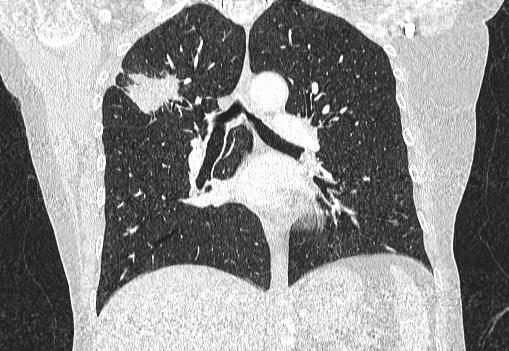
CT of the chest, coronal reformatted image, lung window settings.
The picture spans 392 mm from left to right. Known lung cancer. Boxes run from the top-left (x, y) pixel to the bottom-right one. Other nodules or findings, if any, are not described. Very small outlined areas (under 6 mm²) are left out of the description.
- Findings: Solid mass within the upper right lung, with aerated lung around it, about 4.6 x 3.7 cm in this plane.
- Position: It lies within (128, 73) to (183, 116).
- Impression: This is the known lung cancer.